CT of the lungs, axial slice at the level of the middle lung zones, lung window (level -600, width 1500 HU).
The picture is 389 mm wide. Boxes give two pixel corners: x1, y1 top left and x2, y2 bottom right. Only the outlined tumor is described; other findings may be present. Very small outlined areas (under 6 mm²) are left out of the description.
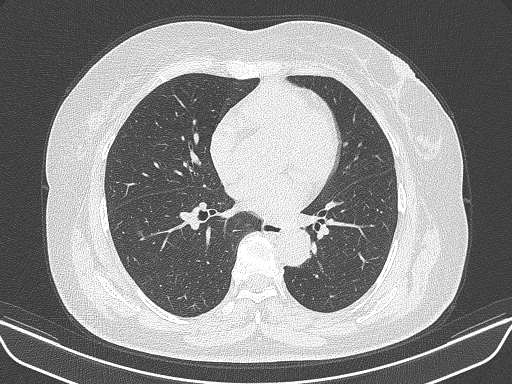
{"findings": "Nodule within the mid right lung, with aerated lung around it, about 12 by 7 mm in this plane.", "position": "x1=134 y1=224 x2=144 y2=237.", "impression": "Suspicious for primary lung cancer."}